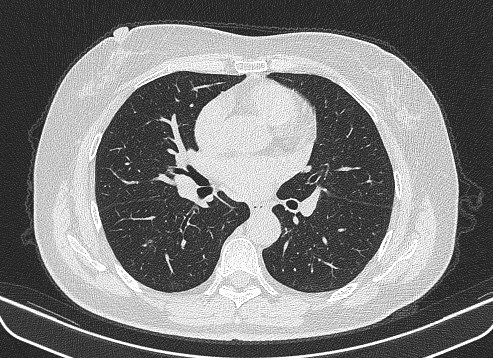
CT of the chest, axial image at the level of the middle lung zones, lung window settings.
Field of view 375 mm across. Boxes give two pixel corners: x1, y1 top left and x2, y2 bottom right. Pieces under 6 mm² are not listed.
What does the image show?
A nodule is seen in the mid right lung, surrounded by aerated lung, posteriorly; it measures about 10 by 8 mm here. Primary lung cancer should be considered.
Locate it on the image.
Location on the image: x1=143 y1=239 x2=154 y2=250.